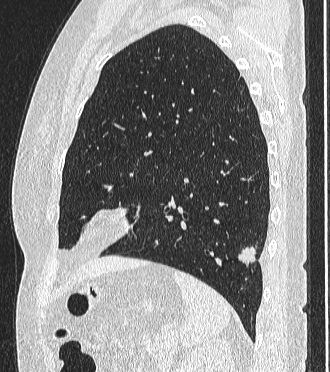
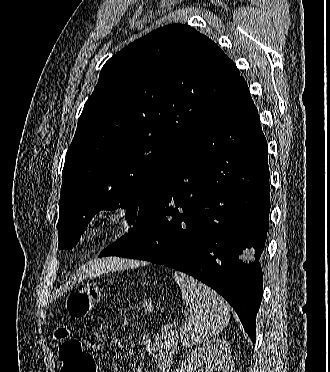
Thoracic CT, sagittal reformatted image through the left lung, shown in a lung window and a soft-tissue window.
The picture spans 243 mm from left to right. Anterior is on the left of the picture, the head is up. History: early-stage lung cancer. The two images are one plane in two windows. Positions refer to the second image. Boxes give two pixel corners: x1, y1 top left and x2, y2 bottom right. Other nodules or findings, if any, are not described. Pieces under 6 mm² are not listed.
Description: This plane shows a solid nodule in the lower left lung, surrounded by aerated lung, posteriorly, about 17 by 15 mm. It lies within x1=237 y1=247 x2=255 y2=267.
Impression: In keeping with the known early-stage lung cancer.